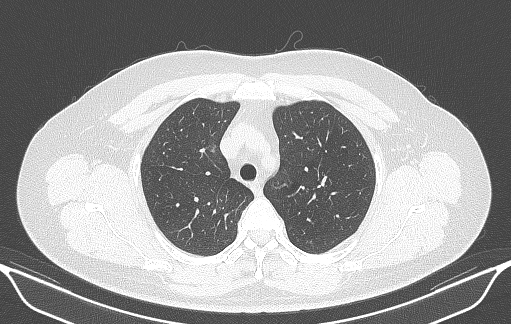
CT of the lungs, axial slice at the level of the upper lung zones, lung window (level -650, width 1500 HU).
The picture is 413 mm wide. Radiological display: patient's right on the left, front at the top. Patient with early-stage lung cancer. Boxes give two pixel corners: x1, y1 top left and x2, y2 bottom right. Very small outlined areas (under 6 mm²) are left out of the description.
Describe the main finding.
A nodule is seen within the upper right lung; it measures about 7 by 6 mm here. This slice lies near the upper end of the tumor.
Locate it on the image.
Location on the image: x1=211 y1=146 x2=218 y2=154.